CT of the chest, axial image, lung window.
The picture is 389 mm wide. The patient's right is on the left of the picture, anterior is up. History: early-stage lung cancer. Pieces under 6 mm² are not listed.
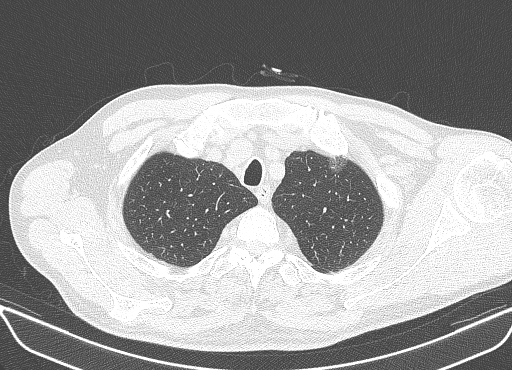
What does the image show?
A lesion is seen within the upper left lung, anteriorly; it measures about 20 by 16 mm here. This slice lies near the upper end of the tumor.